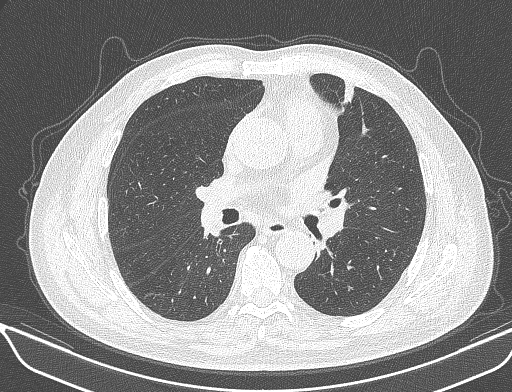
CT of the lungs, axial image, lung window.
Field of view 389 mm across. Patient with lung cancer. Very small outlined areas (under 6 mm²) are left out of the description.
Nodule within the mid left lung, toward the front, about 17 by 10 mm in this plane. This is the known lung cancer.